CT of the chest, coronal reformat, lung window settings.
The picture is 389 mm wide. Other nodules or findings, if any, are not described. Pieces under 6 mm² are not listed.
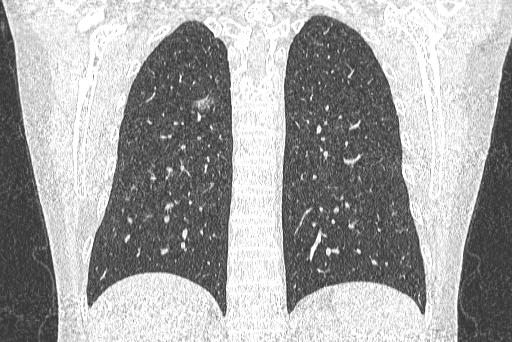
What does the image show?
There is a nodule in the right lung, surrounded by aerated lung, measuring about 1.8 x 1.3 cm on this plane. Primary lung cancer should be considered.